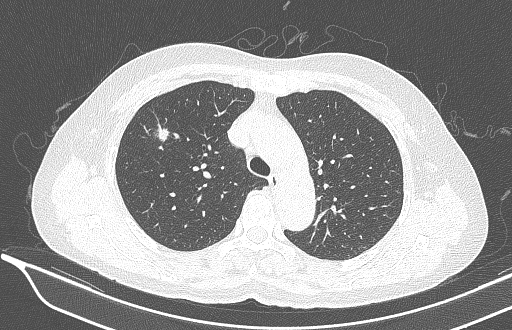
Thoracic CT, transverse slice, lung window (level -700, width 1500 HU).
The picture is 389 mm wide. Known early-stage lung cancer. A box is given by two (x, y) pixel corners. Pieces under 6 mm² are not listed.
This slice shows a solid nodule in the upper right lung, surrounded by aerated lung, anteriorly, about 13 by 11 mm. Its bounding box is (155, 126)-(168, 140). This is the known early-stage lung cancer.